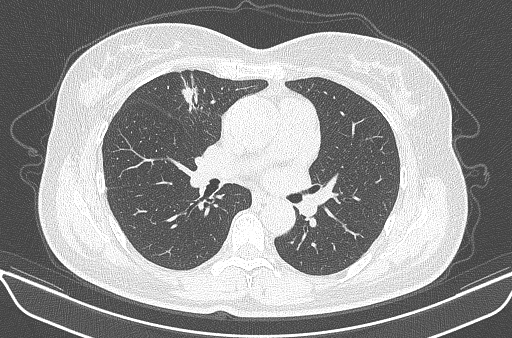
CT of the chest, axial image, lung window.
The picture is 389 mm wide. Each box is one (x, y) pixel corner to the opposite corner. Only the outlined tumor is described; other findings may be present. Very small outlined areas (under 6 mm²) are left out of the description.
FINDINGS: There is a solid nodule within the mid right lung, with aerated lung around it, toward the front, measuring about 2.0 x 1.6 cm on this slice. It lies within (181, 86) to (200, 109).
IMPRESSION: Primary lung cancer should be considered.